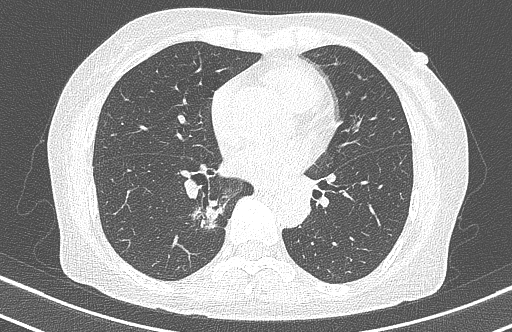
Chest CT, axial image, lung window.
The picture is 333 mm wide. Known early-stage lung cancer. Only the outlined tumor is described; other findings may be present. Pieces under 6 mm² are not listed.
FINDINGS: There is a lesion in the right lung, toward the back, measuring about 19 x 16 mm on this slice.
IMPRESSION: This is the known early-stage lung cancer.